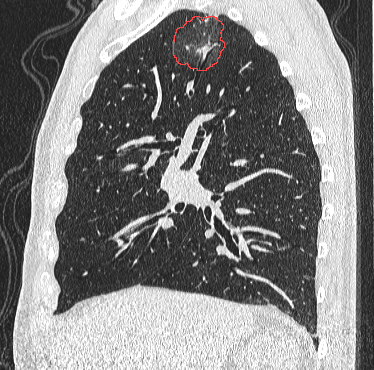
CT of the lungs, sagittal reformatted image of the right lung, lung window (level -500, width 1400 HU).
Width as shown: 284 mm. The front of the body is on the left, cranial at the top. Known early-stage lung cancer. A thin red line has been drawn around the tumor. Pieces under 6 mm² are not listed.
This plane shows a mass in the upper right lung, surrounded by aerated lung, about 4.4 x 3.8 cm. This is the known early-stage lung cancer.